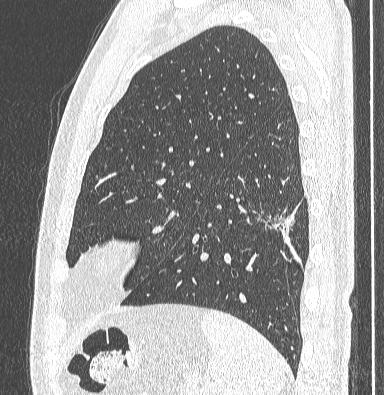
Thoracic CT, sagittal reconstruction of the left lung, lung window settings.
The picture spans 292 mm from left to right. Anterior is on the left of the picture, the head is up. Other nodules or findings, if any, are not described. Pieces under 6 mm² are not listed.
Nodule within the left lung, with aerated lung around it, posteriorly, about 1.9 x 1.6 cm in this plane. Suspicious for primary lung cancer.